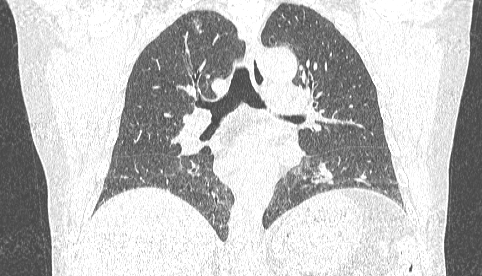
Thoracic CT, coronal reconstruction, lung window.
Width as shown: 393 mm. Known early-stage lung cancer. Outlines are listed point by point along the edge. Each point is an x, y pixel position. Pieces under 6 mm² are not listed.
Description: A pure ground-glass nodule is seen in the upper right lung, surrounded by aerated lung; it measures about 1.7 x 1.4 cm here. Its edge follows (191, 17) (200, 17) (204, 21) (203, 26) (205, 27) (205, 30) (203, 33) (195, 33) (194, 31) (191, 30) (188, 24) (188, 21).
Conclusion: This is the known early-stage lung cancer.